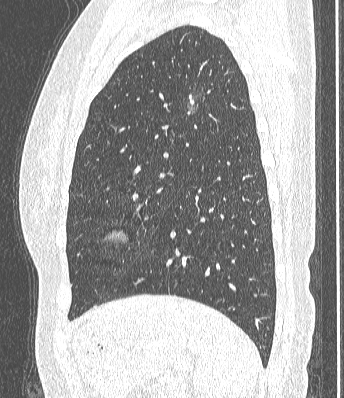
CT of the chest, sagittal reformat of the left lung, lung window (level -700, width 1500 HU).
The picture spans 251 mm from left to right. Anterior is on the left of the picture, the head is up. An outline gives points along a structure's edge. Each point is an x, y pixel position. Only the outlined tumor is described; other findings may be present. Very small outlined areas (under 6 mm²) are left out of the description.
Description: This plane shows a lesion in the left lung, surrounded by aerated lung, about 12 x 8 mm. Only the margin of the tumor lies in this plane. Its outline runs through 196,96 199,106 196,107 194,110 191,110 190,103 196,100.